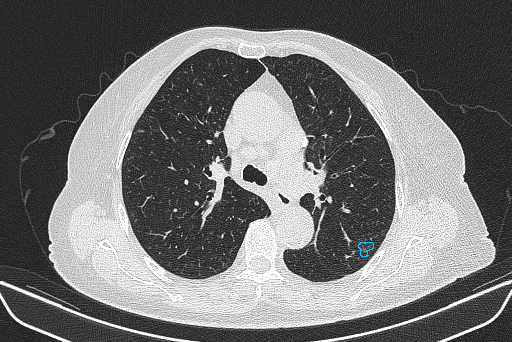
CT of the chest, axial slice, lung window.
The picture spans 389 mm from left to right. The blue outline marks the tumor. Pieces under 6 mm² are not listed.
This slice shows a nodule within the left lung, with aerated lung around it, posteriorly, about 12 x 10 mm. The tumor is larger on the slices below.